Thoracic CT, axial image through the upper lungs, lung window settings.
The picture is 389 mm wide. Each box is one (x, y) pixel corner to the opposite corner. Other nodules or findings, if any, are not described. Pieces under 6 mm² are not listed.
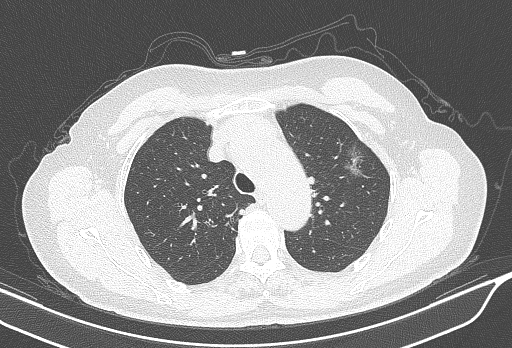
FINDINGS: This slice shows a nodule within the upper left lung, with aerated lung around it, about 2.5 x 1.7 cm. Its bounding box is (345, 145) to (364, 177).
IMPRESSION: Primary lung cancer should be considered.